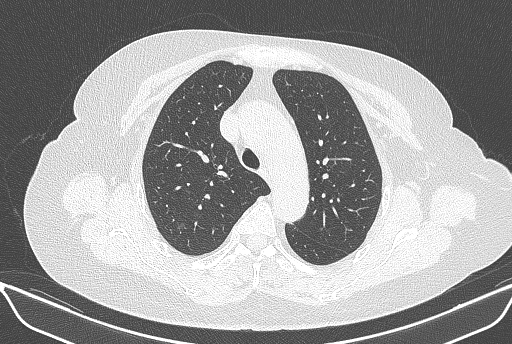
CT of the lungs, series of 5 axial images, cranial to caudal, lung window (level -650, width 1500 HU).
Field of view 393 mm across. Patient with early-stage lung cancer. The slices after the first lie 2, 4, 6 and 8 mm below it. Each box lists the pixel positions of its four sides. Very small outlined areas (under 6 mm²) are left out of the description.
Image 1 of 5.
Nodule within the upper right lung, with aerated lung around it, toward the back, about 9 by 7 mm in this plane. Position: left=176, top=221, right=184, bottom=228.
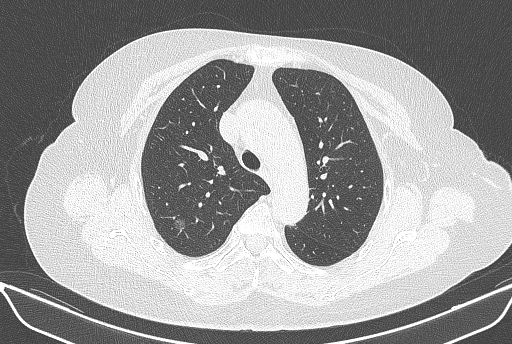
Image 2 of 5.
It measures about 10 by 9 mm on this slice. It lies within left=174, top=219, right=184, bottom=230.
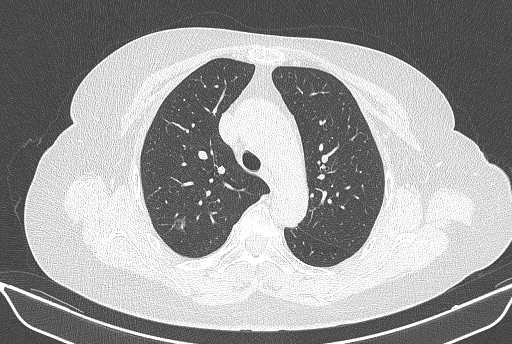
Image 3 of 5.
At this level it is about 14 by 11 mm. Its bounding box is left=172, top=216, right=186, bottom=232.
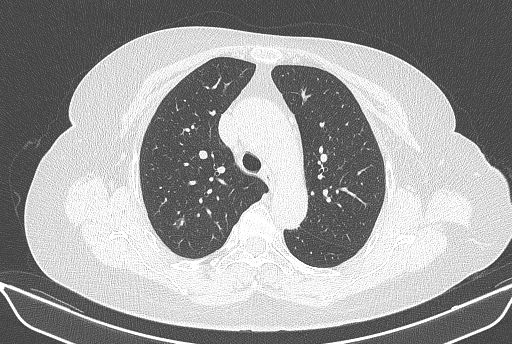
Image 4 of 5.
At this level it is about 14 x 11 mm. It lies within left=171, top=216, right=186, bottom=229.
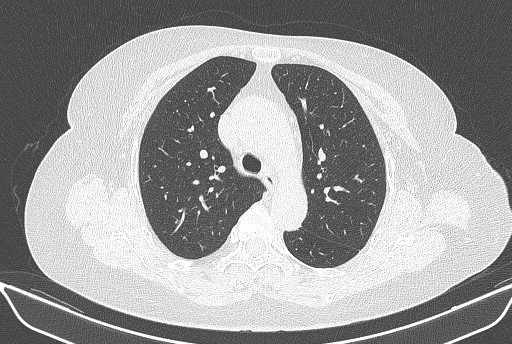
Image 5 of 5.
At this level it is about 11 x 8 mm. Position: left=174, top=216, right=185, bottom=227.
Conclusion: The nodule measures 14 x 11 mm at its widest and spans 12 mm craniocaudally. This is the known early-stage lung cancer.